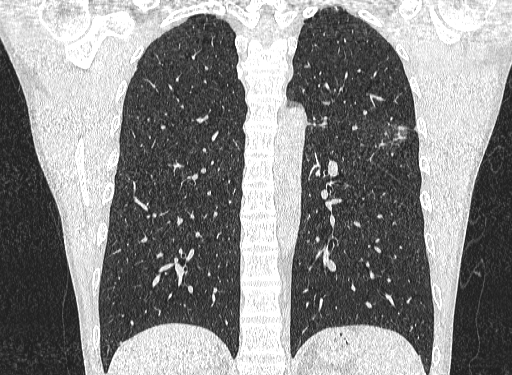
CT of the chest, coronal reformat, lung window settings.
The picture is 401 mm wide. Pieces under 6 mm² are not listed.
Description: This plane shows a nodule in the left lung, surrounded by aerated lung, about 16 x 9 mm.
IMPRESSION: Concerning for primary lung cancer.